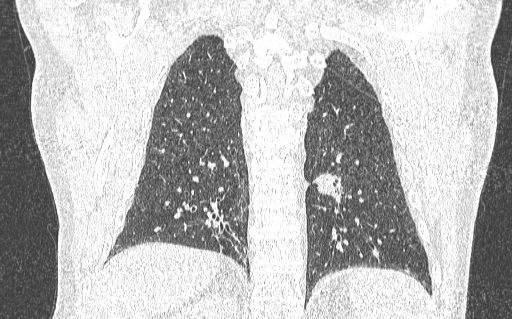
Thoracic CT, coronal reformatted image, lung window.
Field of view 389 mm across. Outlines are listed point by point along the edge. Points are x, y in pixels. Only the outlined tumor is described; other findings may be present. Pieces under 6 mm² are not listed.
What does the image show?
A solid nodule is seen within the lower left lung, with aerated lung around it; it measures about 29 x 21 mm here. Suspicious for primary lung cancer.
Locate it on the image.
Its outline runs through (327, 170) (332, 175) (341, 176) (344, 195) (340, 196) (341, 203) (339, 204) (335, 203) (332, 196) (331, 198) (326, 198) (321, 192) (316, 190) (315, 185) (312, 185) (312, 179) (315, 179) (317, 175) (320, 175) (321, 172) (323, 174).